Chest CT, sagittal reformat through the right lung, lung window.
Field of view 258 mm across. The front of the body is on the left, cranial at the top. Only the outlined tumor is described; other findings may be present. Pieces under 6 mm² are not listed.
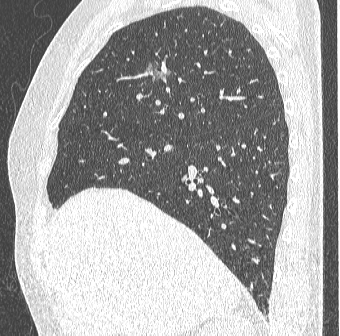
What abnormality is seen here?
There is a nodule within the upper right lung, with aerated lung around it, measuring about 22 by 20 mm on this plane. Concerning for primary lung cancer.